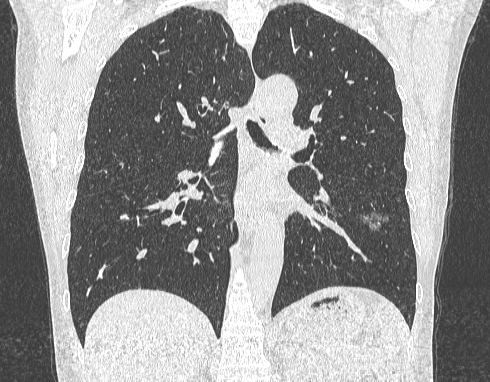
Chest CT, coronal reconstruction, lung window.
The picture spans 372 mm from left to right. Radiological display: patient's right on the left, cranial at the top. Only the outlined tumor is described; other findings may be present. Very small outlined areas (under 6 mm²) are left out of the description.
Findings: This plane shows a nodule in the lower left lung, surrounded by aerated lung, about 20 x 17 mm.
IMPRESSION: Primary lung cancer should be considered.